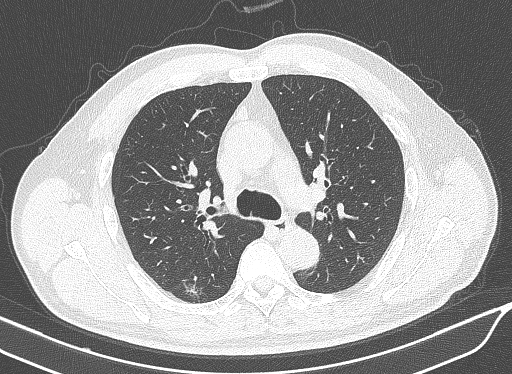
CT of the chest, axial slice, lung window.
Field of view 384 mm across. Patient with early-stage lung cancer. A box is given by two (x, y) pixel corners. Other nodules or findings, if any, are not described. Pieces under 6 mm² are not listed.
On this image: A nodule is seen in the right lung, surrounded by aerated lung, toward the back; it measures about 1.4 x 1.2 cm here. Position: (184, 282)-(201, 298).
IMPRESSION: This is the known early-stage lung cancer.